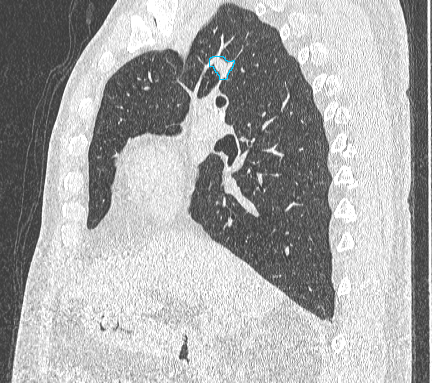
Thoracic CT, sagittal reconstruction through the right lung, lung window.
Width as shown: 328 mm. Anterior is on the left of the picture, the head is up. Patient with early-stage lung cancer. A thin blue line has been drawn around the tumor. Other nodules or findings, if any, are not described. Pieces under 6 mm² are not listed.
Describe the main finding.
This plane shows a solid nodule in the upper right lung, about 19 x 17 mm. This is the known early-stage lung cancer.